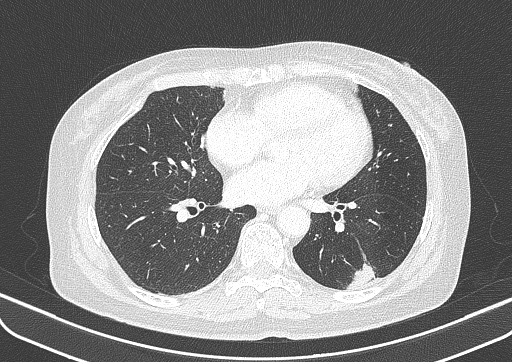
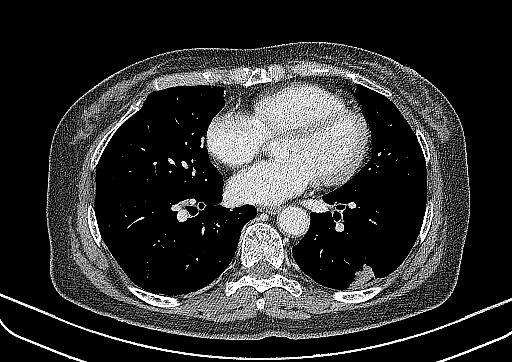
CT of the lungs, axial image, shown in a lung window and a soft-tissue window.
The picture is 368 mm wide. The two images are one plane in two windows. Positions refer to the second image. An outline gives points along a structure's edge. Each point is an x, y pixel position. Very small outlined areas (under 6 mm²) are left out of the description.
FINDINGS: Lesion within the left lung, toward the back, about 22 by 19 mm in this plane. It has a median density of about 40 HU. Outline: 367,263 370,263 371,268 375,270 375,272 372,273 377,275 379,279 377,281 370,280 363,283 360,286 354,287 352,285 352,276 354,274 352,273 355,273 356,270 361,265 363,264 366,265.
IMPRESSION: Suspicious for primary lung cancer.